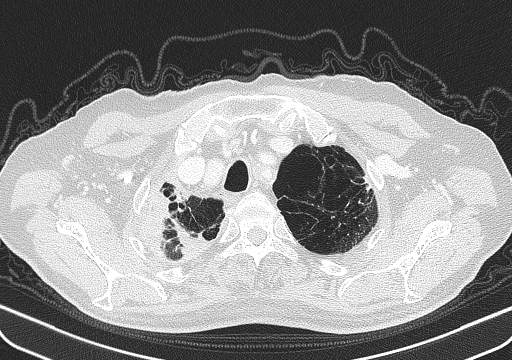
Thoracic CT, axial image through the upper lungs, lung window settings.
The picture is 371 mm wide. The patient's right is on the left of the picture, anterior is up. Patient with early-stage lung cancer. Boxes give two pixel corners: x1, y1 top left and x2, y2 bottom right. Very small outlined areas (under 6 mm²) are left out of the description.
- Findings: There is a nodule within the upper left lung, measuring about 12 by 6 mm on this slice. The tumor is larger on the slices below.
- Position: It lies within x1=363 y1=177 x2=372 y2=191.